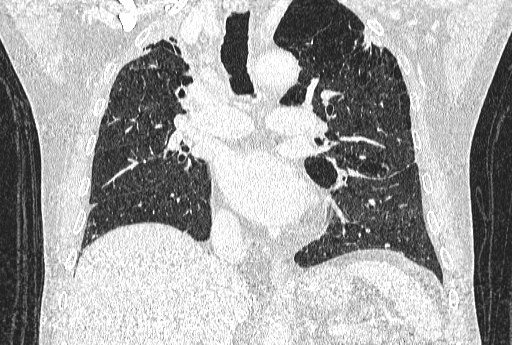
CT of the lungs, coronal reformat, lung window (level -500, width 1400 HU).
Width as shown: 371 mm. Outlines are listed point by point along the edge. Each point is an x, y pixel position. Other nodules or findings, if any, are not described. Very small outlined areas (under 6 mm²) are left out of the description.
Findings: Solid nodule in the upper left lung, about 21 by 15 mm in this plane. Outline: 364,28 367,28 370,32 373,32 379,36 379,42 383,44 382,49 375,47 373,53 371,54 367,53 362,35 362,30.
Conclusion: Concerning for primary lung cancer.